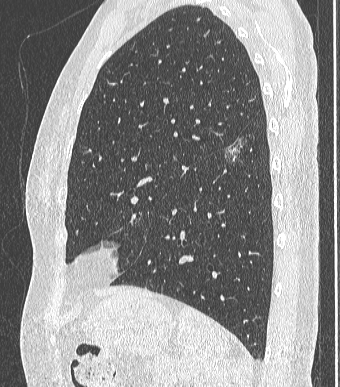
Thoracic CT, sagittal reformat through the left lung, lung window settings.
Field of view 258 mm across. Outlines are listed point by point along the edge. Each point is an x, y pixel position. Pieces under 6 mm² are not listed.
Findings: A nodule is seen in the mid left lung, surrounded by aerated lung, posteriorly; it measures about 2.5 x 1.6 cm here. Outline: 239,134 242,137 246,137 246,146 242,147 241,156 239,157 238,160 236,160 234,164 229,164 228,161 224,160 223,158 223,150 225,146 229,146 234,140 236,140.
Summary: Concerning for primary lung cancer.